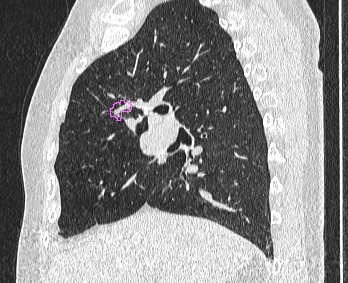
Chest CT, sagittal reconstruction of the right lung, lung window.
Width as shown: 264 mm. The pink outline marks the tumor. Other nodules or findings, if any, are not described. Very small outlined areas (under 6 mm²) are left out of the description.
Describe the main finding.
There is a nodule within the mid right lung, toward the front, measuring about 1.7 x 1.2 cm on this plane. This plane passes near the tumor's edge.